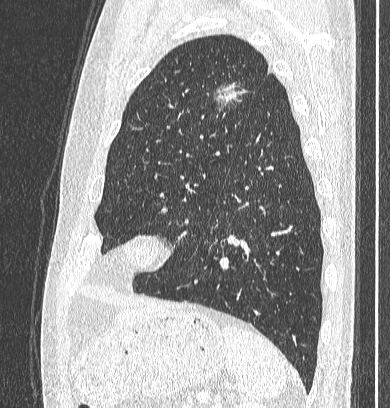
CT of the chest, sagittal reconstruction of the left lung, lung window.
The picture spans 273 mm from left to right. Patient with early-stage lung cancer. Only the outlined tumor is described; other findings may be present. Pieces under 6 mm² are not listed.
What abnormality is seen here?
A lesion is seen within the upper left lung, with aerated lung around it; it measures about 27 by 22 mm here. In keeping with the known early-stage lung cancer.